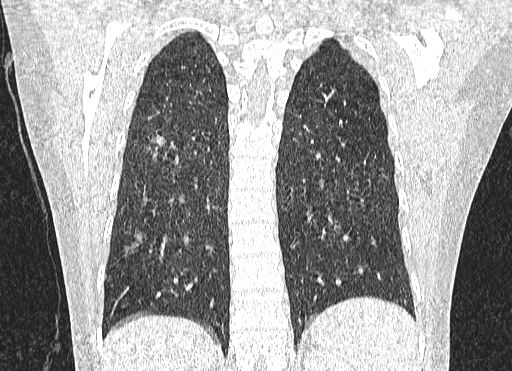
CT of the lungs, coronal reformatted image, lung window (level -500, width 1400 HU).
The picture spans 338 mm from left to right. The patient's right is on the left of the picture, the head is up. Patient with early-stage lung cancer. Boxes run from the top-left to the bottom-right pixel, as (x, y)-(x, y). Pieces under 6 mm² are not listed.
Description: A nodule is seen within the mid right lung, with aerated lung around it; it measures about 11 by 7 mm here. Only the margin of the tumor lies in this plane. Position: (157, 133)-(168, 146).